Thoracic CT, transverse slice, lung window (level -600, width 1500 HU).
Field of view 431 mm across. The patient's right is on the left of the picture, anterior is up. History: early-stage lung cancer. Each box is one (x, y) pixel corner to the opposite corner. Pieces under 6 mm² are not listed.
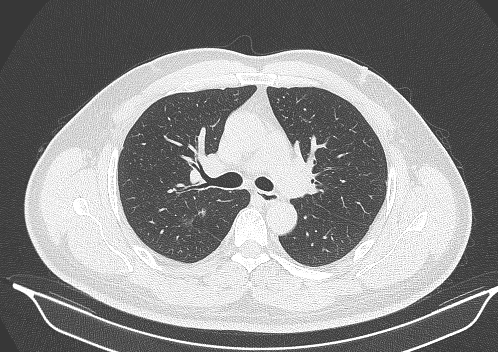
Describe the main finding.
There is a nodule within the right lung, with aerated lung around it, toward the back, measuring about 13 by 9 mm on this slice. This slice lies near the lower end of the tumor.
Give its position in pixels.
Location on the image: (183, 218) to (197, 227).